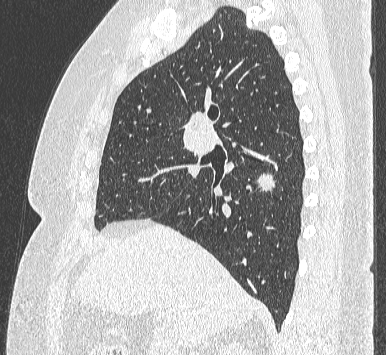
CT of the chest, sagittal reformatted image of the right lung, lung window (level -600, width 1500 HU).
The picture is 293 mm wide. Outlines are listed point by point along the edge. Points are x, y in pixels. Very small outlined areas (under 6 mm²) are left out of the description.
Description: This plane shows a solid nodule in the right lung, toward the back, about 19 by 16 mm. Its outline runs through 258,174 271,174 274,182 274,190 271,190 270,192 264,191 262,192 259,186 258,188 256,188 258,184 255,182 255,176.
Summary: Suspicious for primary lung cancer.